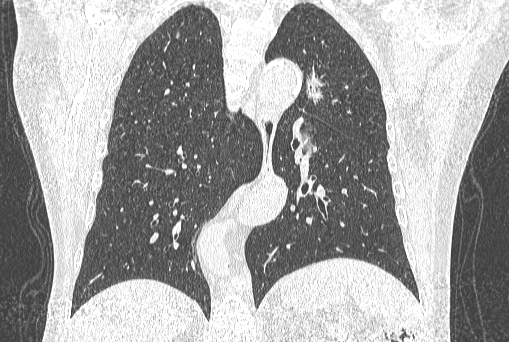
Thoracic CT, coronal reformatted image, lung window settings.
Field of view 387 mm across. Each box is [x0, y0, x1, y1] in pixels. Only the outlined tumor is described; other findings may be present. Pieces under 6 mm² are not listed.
- Findings: This plane shows a nodule within the upper left lung, with aerated lung around it, about 25 by 16 mm.
- Position: [306, 72, 322, 103].
- Impression: Concerning for primary lung cancer.